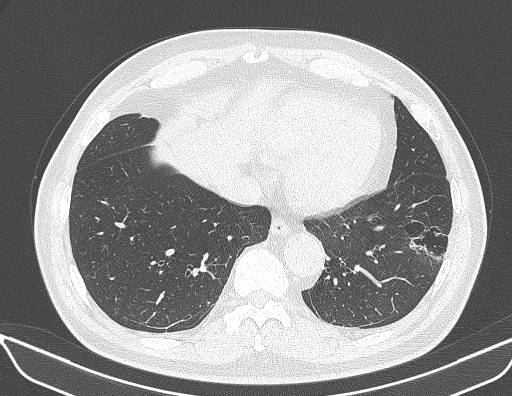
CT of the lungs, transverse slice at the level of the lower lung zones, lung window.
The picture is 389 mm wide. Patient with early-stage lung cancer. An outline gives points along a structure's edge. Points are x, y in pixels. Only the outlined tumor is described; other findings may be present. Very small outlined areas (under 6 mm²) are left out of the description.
FINDINGS: There is a mass in the lower left lung, measuring about 41 x 31 mm on this slice. Outline: 412,218 422,219 426,228 428,226 438,227 440,231 447,236 449,244 442,250 442,260 440,263 437,264 432,259 428,259 425,255 420,256 416,252 413,253 407,248 409,247 409,243 405,235 404,227.
Impression: In keeping with the known early-stage lung cancer.